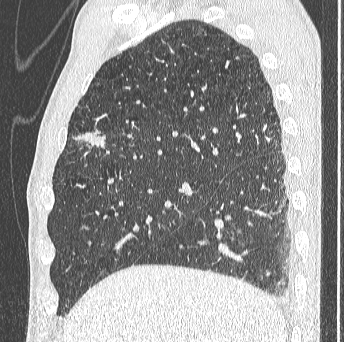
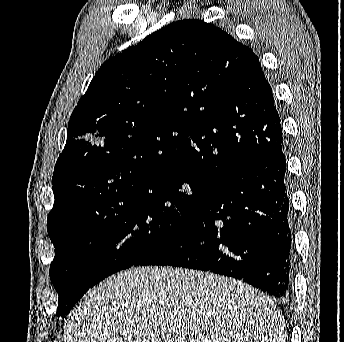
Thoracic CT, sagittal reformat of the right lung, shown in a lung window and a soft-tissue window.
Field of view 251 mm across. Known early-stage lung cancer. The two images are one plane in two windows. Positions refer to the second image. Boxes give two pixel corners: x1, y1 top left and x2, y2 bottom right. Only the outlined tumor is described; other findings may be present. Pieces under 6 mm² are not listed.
This plane shows a solid nodule in the mid right lung, surrounded by aerated lung, anteriorly, about 2.2 x 1.7 cm. Position: x1=77 y1=130 x2=105 y2=150. This is the known early-stage lung cancer.